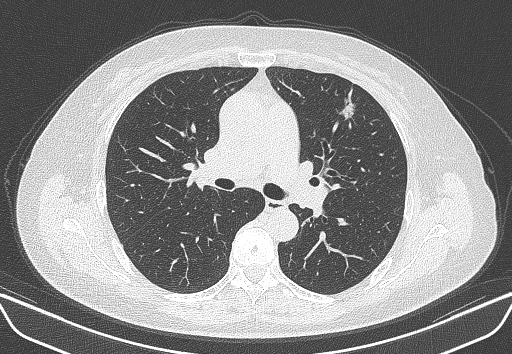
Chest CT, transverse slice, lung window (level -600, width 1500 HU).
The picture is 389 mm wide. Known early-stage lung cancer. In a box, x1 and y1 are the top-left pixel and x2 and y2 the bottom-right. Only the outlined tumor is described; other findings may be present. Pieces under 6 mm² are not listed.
- Findings: A nodule is seen within the mid left lung, with aerated lung around it, anteriorly; it measures about 17 x 14 mm here.
- Position: x1=338 y1=99 x2=355 y2=120.
- Impression: This is the known early-stage lung cancer.